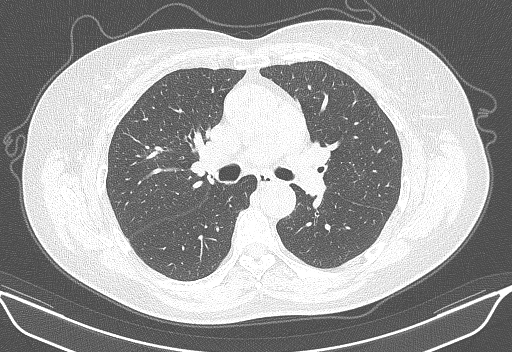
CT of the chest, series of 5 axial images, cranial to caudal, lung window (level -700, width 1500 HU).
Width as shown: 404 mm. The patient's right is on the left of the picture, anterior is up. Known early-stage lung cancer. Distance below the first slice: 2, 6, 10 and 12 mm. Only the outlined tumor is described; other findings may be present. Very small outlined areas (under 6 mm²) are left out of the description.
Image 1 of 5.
A nodule is seen within the mid right lung, with aerated lung around it; it measures about 19 by 14 mm here.
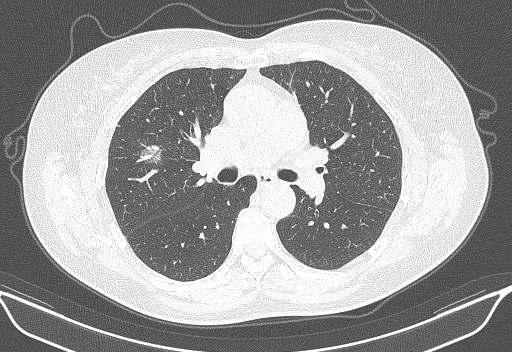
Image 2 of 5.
At this level it is about 1.9 x 1.8 cm.
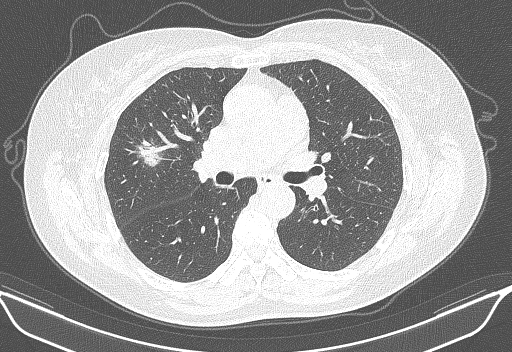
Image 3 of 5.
The nodule measures about 24 by 20 mm here.
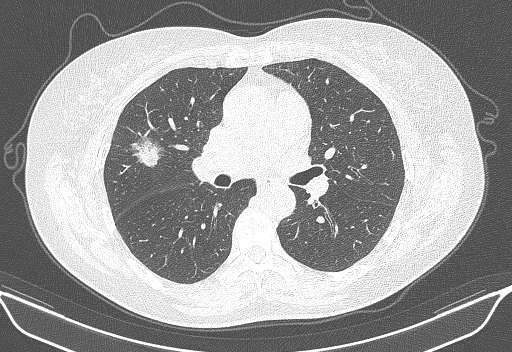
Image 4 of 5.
The nodule measures about 27 by 25 mm here.
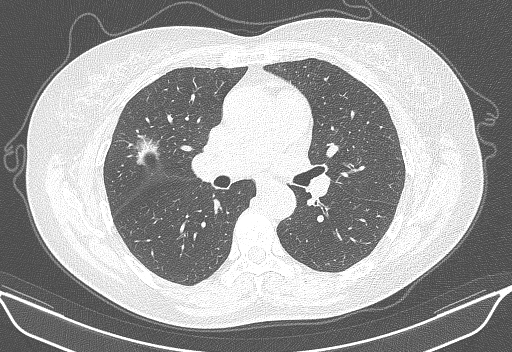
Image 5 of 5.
At this level it is about 26 x 23 mm.
IMPRESSION: The nodule measures 27 x 25 mm at its widest and spans 18 mm craniocaudally. In keeping with the known early-stage lung cancer.